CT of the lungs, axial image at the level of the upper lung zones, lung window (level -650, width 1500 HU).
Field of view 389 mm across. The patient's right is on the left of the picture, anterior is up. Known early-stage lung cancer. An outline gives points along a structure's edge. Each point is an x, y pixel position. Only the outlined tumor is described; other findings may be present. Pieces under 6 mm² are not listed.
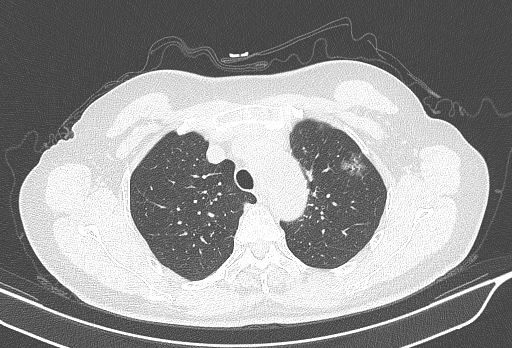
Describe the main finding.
This slice shows a nodule in the upper left lung, surrounded by aerated lung, toward the front, about 21 by 20 mm. This is the known early-stage lung cancer.
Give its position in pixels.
Its outline runs through 354,153 359,153 363,158 362,164 364,165 365,168 362,173 351,178 349,176 349,173 342,169 340,164 341,162 347,161 350,159 352,154.